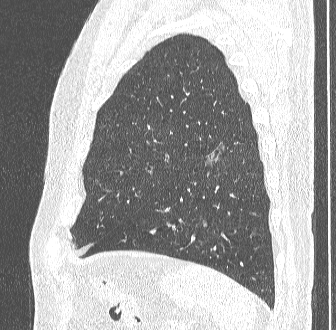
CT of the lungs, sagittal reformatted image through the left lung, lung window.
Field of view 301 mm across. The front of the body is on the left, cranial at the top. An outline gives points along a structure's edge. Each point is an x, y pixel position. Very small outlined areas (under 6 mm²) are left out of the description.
FINDINGS: There is a nodule within the mid left lung, with aerated lung around it, toward the back, measuring about 27 x 17 mm on this plane. Its outline runs through 220,142 224,142 227,146 227,149 222,152 223,154 222,162 218,163 214,167 211,164 209,164 207,166 205,164 205,160 207,159 206,154 207,153 212,153 217,148 217,146.
Conclusion: Concerning for primary lung cancer.